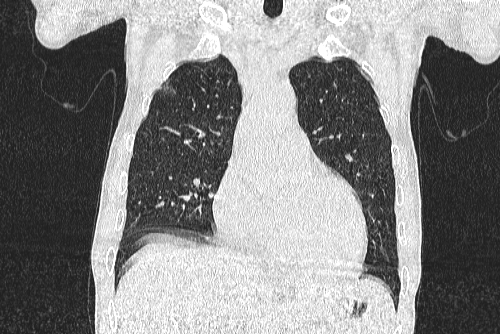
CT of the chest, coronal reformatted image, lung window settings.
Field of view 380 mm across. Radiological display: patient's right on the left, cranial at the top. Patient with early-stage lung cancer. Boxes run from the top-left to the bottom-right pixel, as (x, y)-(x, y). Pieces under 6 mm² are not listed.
Nodule in the upper right lung, about 1.2 x 1.0 cm in this plane. Its bounding box is (162, 84)-(175, 95). This is the known early-stage lung cancer.